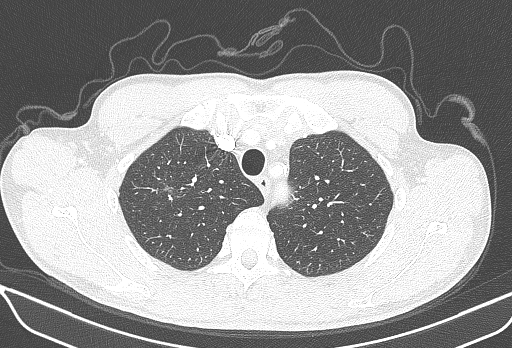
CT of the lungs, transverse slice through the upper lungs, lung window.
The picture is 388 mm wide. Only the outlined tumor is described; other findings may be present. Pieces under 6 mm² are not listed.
Findings: There is a lesion in the upper right lung, surrounded by aerated lung, measuring about 15 by 14 mm on this slice. The tumor is larger on the slices above.